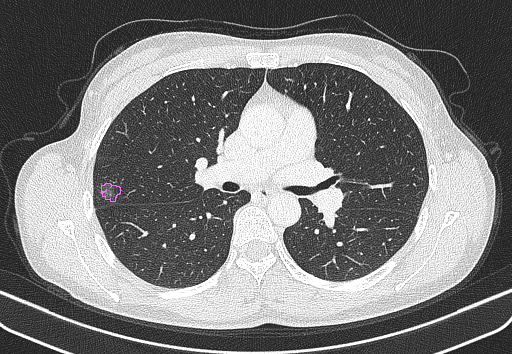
CT of the lungs, axial image at the level of the middle lung zones, lung window (level -500, width 1400 HU).
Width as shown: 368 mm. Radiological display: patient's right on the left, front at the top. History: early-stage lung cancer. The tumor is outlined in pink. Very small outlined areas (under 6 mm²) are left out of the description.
Findings: This slice shows a nodule in the mid right lung, surrounded by aerated lung, about 14 x 13 mm.
Impression: This is the known early-stage lung cancer.